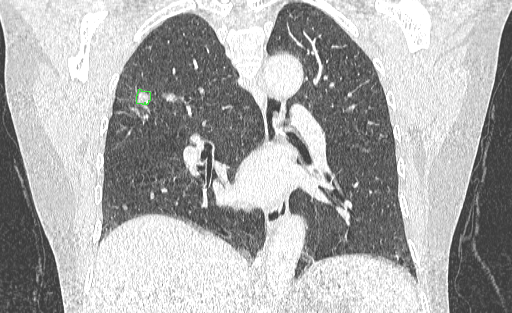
Thoracic CT, coronal reformatted image, lung window settings.
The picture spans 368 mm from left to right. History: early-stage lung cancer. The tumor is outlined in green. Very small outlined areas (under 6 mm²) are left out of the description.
FINDINGS: This plane shows a nodule in the right lung, surrounded by aerated lung, about 12 by 11 mm. Only the margin of the tumor lies in this plane.